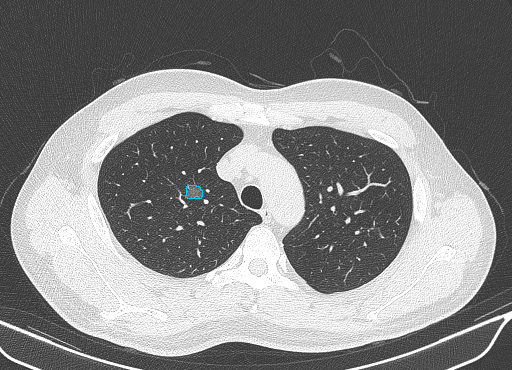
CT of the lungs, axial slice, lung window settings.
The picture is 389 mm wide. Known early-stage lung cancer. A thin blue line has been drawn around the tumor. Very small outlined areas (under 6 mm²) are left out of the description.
This slice shows a ground-glass nodule within the upper right lung, with aerated lung around it, about 13 x 12 mm. This is the known early-stage lung cancer.